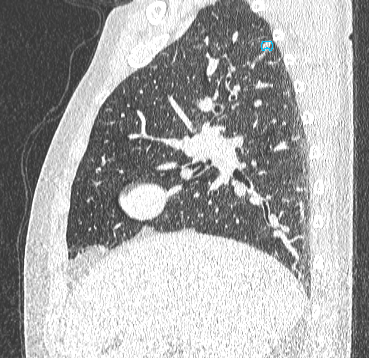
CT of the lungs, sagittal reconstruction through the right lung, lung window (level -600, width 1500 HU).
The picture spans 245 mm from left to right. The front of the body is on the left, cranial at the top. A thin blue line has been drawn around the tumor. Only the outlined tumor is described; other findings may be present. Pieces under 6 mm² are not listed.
- Findings: Lesion within the upper right lung, about 7 x 7 mm in this plane. Only the margin of the tumor lies in this plane.